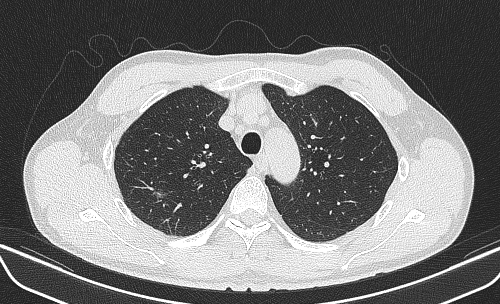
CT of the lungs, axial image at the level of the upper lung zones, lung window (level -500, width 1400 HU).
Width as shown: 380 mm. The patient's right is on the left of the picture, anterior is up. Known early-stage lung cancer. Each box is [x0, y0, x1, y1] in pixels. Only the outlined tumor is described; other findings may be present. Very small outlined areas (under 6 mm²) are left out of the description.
{"findings": "Nodule in the upper right lung, surrounded by aerated lung, about 12 by 9 mm in this plane.", "position": "[155, 189, 168, 197].", "impression": "In keeping with the known early-stage lung cancer."}